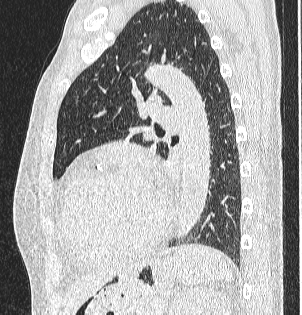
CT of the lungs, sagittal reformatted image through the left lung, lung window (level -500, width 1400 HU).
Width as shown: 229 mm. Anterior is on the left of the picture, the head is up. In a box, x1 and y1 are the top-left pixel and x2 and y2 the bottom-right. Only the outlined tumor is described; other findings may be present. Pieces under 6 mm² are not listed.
Description: Nodule in the upper left lung, surrounded by aerated lung, about 10 by 9 mm in this plane. Only the margin of the tumor lies in this plane. Location on the image: x1=149 y1=30 x2=160 y2=41.